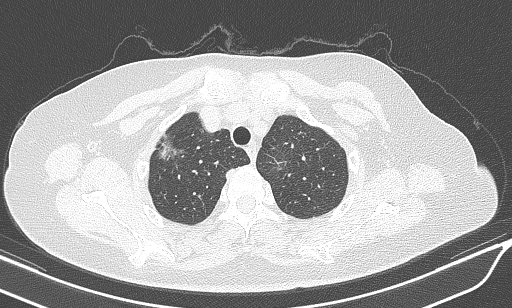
Chest CT, axial image, lung window.
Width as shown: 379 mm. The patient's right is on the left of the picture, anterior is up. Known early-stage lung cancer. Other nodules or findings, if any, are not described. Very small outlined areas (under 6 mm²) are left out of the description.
{"findings": "A lesion is seen within the upper right lung, with aerated lung around it; it measures about 2.2 x 1.8 cm here.", "impression": "This is the known early-stage lung cancer."}